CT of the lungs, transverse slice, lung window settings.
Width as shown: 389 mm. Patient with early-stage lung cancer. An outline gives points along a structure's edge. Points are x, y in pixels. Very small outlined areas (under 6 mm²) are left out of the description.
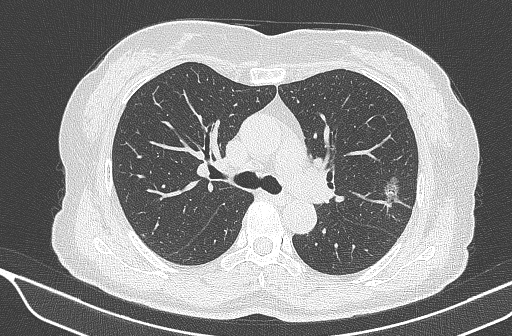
A nodule is seen in the left lung, surrounded by aerated lung; it measures about 22 by 16 mm here. Outline: (391, 177) (398, 179) (399, 181) (398, 184) (401, 189) (402, 196) (397, 201) (394, 201) (392, 203) (385, 203) (386, 202) (384, 198) (386, 195) (383, 192) (387, 184) (386, 183) (387, 180). In keeping with the known early-stage lung cancer.